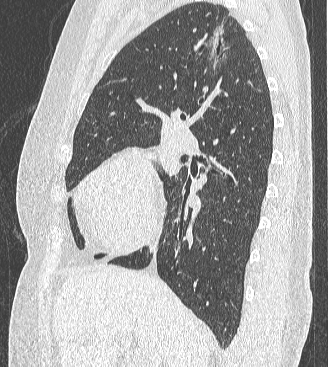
Chest CT, sagittal reformatted image of the right lung, lung window settings.
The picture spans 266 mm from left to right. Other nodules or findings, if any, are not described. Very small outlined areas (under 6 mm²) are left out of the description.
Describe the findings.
This plane shows a mass in the upper right lung, surrounded by aerated lung, posteriorly, about 4.1 x 2.2 cm. Suspicious for primary lung cancer.